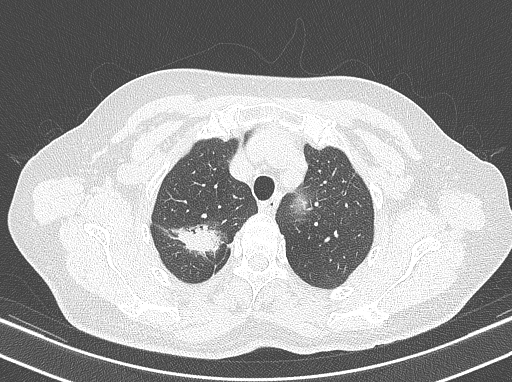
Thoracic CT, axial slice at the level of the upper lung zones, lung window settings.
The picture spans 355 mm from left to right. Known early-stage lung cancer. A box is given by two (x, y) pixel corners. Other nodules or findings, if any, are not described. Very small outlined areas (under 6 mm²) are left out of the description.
- Findings: This slice shows a solid mass in the upper right lung, about 34 x 26 mm.
- Position: Its bounding box is (176, 222)-(223, 258).
- Impression: This is the known early-stage lung cancer.